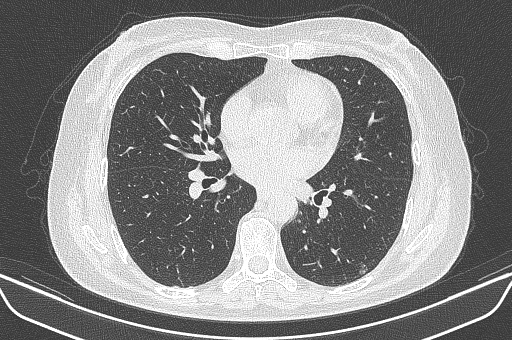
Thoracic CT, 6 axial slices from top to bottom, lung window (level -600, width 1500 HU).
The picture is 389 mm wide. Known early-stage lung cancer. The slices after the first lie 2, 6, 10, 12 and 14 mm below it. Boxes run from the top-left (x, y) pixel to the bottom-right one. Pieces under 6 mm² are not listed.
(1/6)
There is a nodule within the mid left lung, posteriorly, measuring about 11 x 7 mm on this slice. The tumor is larger on the slices below. It lies within (356, 262) to (367, 273).
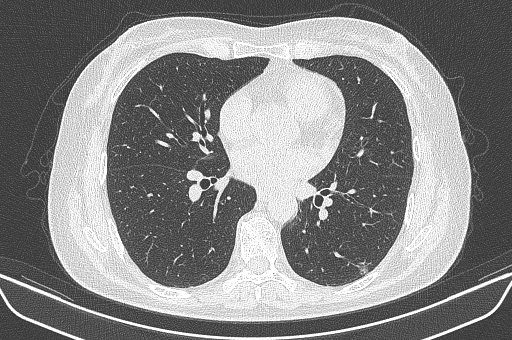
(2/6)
The pure ground-glass nodule measures about 14 x 12 mm here. Its bounding box is (356, 262) to (372, 276).
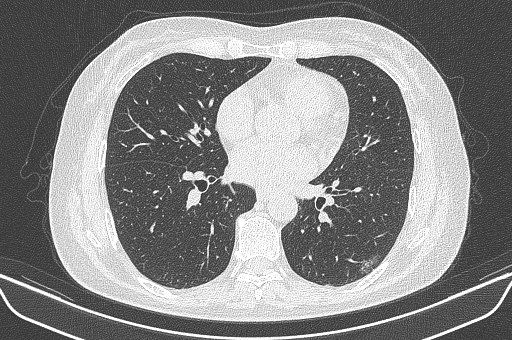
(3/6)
The ground-glass nodule measures about 23 x 16 mm here.
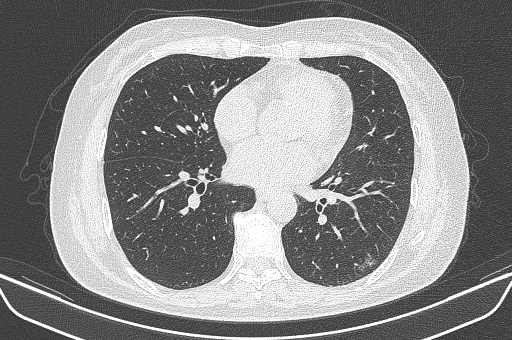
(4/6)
A ground-glass nodule is seen within the left lung, toward the back; it measures about 20 by 11 mm here.
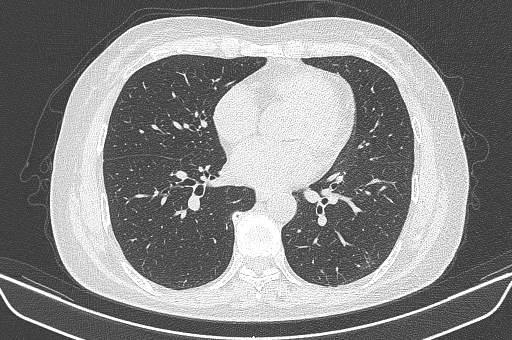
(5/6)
Pure ground-glass nodule within the left lung, toward the back, about 16 by 11 mm in this plane.
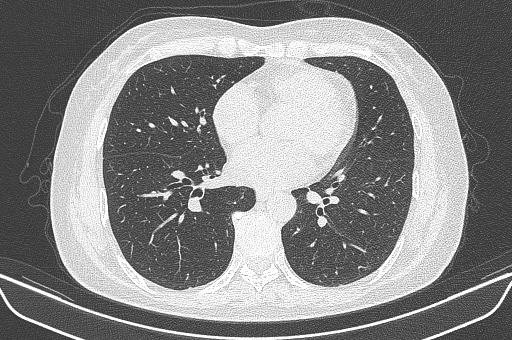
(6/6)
A nodule is seen in the left lung, surrounded by aerated lung, posteriorly; it measures about 11 x 9 mm here. The tumor is larger on the slices above. It lies within (359, 259) to (371, 270).
IMPRESSION: The pure ground-glass nodule measures 2.3 x 1.6 cm at its widest and spans 20 mm craniocaudally. In keeping with the known early-stage lung cancer.